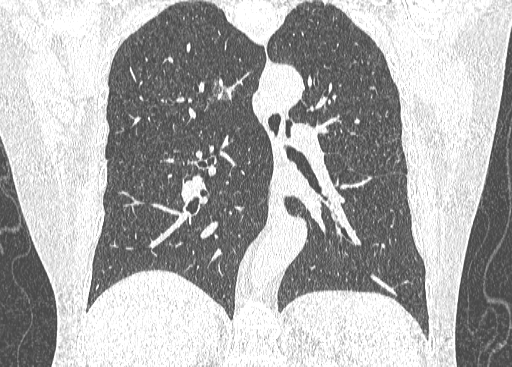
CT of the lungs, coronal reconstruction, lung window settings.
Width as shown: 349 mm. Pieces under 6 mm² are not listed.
On this image: There is a nodule in the upper right lung, measuring about 20 by 16 mm on this plane.
Summary: Suspicious for primary lung cancer.